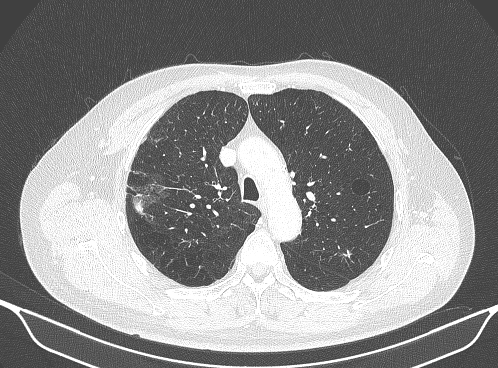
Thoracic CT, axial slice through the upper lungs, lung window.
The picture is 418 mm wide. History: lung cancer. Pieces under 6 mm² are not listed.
{"findings": "Mass in the upper right lung, surrounded by aerated lung, about 32 by 28 mm in this plane. This slice lies near the upper end of the tumor."}